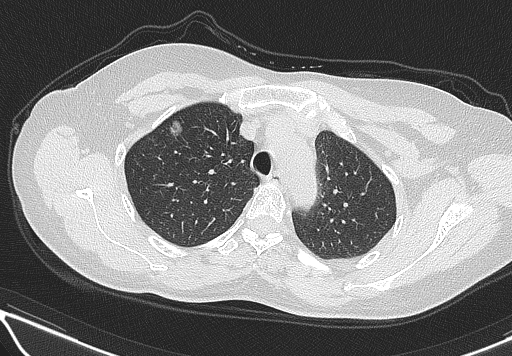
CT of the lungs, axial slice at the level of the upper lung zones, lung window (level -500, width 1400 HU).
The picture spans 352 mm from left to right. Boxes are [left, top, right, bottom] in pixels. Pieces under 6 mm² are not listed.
FINDINGS: A nodule is seen in the upper right lung, surrounded by aerated lung, toward the front; it measures about 11 by 10 mm here. Its bounding box is [169, 121, 183, 136].
Impression: Primary lung cancer should be considered.